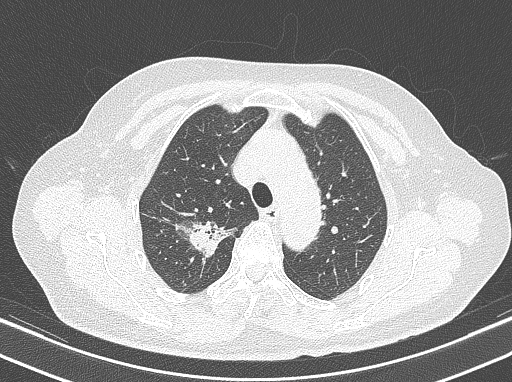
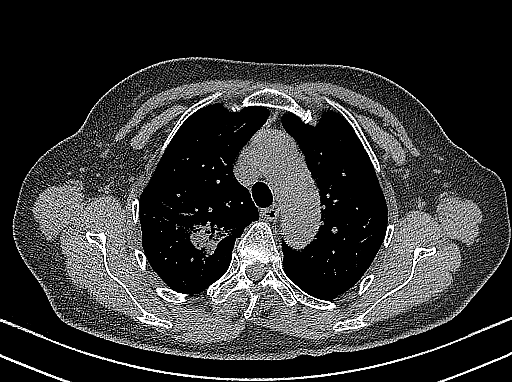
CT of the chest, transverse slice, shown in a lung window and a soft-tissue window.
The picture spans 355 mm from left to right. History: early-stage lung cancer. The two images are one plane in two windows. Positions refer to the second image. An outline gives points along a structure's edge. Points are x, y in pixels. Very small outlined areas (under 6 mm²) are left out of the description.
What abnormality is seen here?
There is a solid mass within the upper right lung, measuring about 44 x 27 mm on this slice. In keeping with the known early-stage lung cancer.
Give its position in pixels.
Outline: (210, 219) (215, 220) (218, 226) (225, 227) (231, 224) (236, 230) (234, 236) (219, 242) (219, 247) (216, 250) (218, 254) (215, 256) (203, 255) (195, 247) (189, 245) (187, 240) (173, 233) (174, 228) (183, 223) (189, 224) (195, 221) (206, 223).